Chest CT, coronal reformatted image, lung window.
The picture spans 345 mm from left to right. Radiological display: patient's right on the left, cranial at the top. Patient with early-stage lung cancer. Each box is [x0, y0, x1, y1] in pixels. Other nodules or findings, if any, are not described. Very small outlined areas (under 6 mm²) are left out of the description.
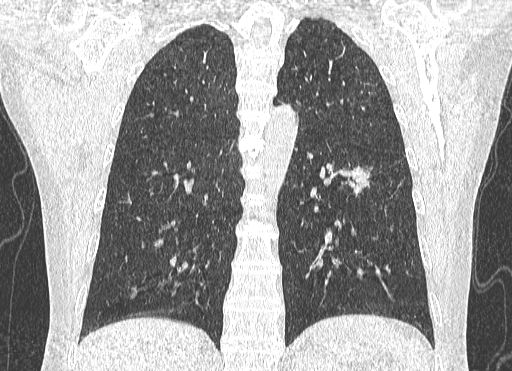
FINDINGS: A solid nodule is seen within the mid left lung, with aerated lung around it; it measures about 22 x 17 mm here. Position: [345, 165, 372, 192].
Summary: In keeping with the known early-stage lung cancer.